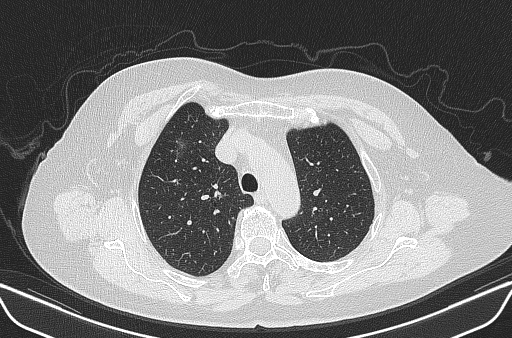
CT of the lungs, transverse slice, lung window (level -500, width 1400 HU).
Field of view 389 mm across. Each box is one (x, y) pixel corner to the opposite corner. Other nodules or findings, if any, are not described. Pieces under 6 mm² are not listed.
- Findings: A nodule is seen in the upper right lung, surrounded by aerated lung, anteriorly; it measures about 13 by 11 mm here.
- Position: (175, 140) to (189, 153).
- Impression: Concerning for primary lung cancer.